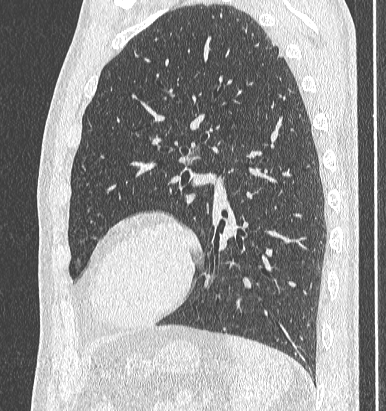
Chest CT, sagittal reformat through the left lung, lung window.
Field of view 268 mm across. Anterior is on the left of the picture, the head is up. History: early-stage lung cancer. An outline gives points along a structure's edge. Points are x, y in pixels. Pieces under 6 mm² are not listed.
- Findings: A nodule is seen within the mid left lung, with aerated lung around it; it measures about 4 x 4 mm here. Only the margin of the tumor lies in this plane.
- Position: Its edge follows 193,149 196,149 196,152 193,152.